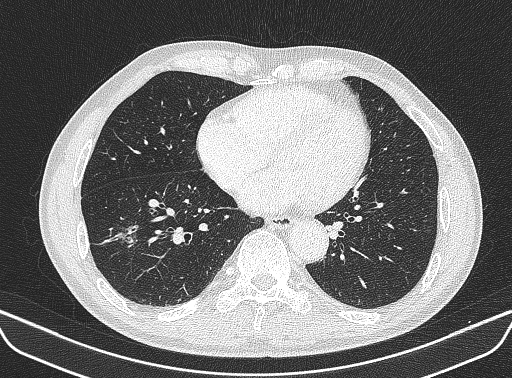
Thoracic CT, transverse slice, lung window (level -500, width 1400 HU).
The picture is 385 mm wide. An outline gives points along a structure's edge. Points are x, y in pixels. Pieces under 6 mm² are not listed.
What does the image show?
Four separate areas of tumor are outlined on this slice. The tumor lies in the right lung, surrounded by aerated lung. Part 1 measures about 7 by 6 mm. Part 2 measures about 7 by 6 mm. Part 3 measures about 4 x 3 mm. Part 4 measures about 4 x 3 mm. This slice lies near the upper end of the tumor.
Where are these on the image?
Part 1. Its outline runs through 129,227 131,227 132,231 132,234 130,235 127,232 125,232 125,229 127,229 128,231. Part 2. Outline: 129,240 132,240 132,242 134,243 134,246 128,245. Part 3. Outline: 117,234 119,234 119,237 117,237. Part 4. Outline: 121,234 123,234 123,237 121,237.